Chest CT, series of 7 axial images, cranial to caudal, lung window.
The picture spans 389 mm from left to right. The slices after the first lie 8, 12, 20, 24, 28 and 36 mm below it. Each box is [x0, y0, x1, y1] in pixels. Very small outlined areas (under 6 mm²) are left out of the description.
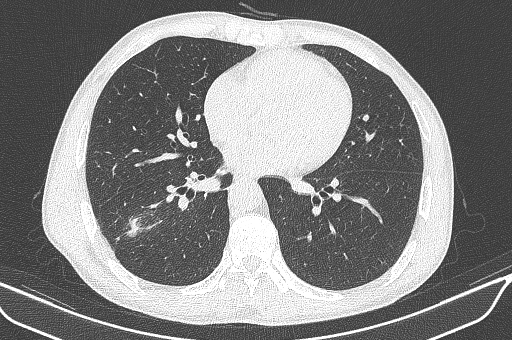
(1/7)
A lesion is seen in the right lung, surrounded by aerated lung, posteriorly; it measures about 2.0 x 1.4 cm here. This slice lies near the upper end of the tumor. It lies within [121, 219, 144, 240].
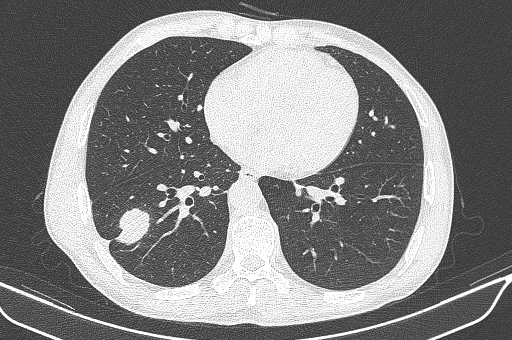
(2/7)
There is a solid mass in the lower right lung, surrounded by aerated lung, toward the back, measuring about 33 by 23 mm on this slice. It lies within [115, 208, 152, 243].
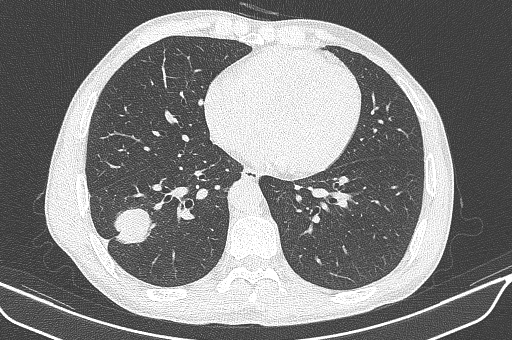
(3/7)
At this level it is about 3.2 x 2.9 cm. Its bounding box is [114, 208, 151, 242].
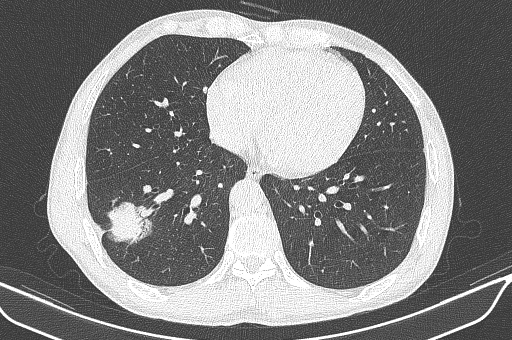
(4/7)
It measures about 40 x 32 mm on this slice. Its bounding box is [104, 201, 154, 243].
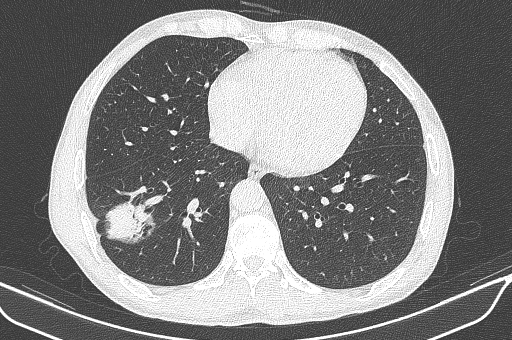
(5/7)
The solid mass measures about 4.1 x 3.2 cm here. Its bounding box is [103, 202, 155, 242].
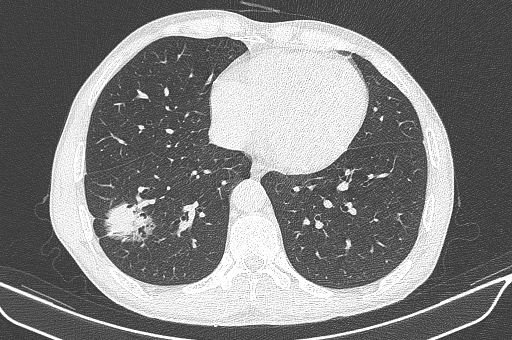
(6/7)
The solid mass measures about 4.0 x 3.1 cm here. Position: [104, 202, 154, 242].
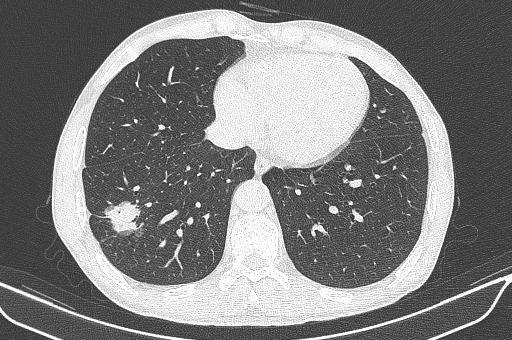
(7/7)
It measures about 3.3 x 2.6 cm on this slice. Its bounding box is [105, 201, 144, 235].
IMPRESSION: Solid mass measuring 4.1 x 3.2 cm on its widest slice and 46 mm from top to bottom, volume about 27 mL. Suspicious for primary lung cancer.